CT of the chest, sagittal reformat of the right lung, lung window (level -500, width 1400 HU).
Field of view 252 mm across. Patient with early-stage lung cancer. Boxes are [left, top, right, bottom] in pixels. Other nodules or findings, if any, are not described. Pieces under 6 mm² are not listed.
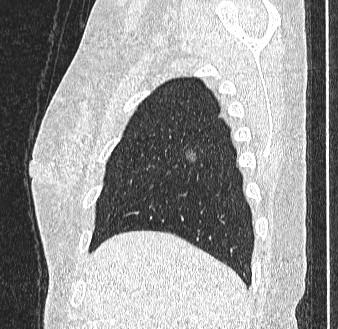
- Findings: This plane shows a nodule in the mid right lung, surrounded by aerated lung, about 10 by 9 mm. This plane passes near the tumor's edge.
- Position: [186, 151, 196, 160].